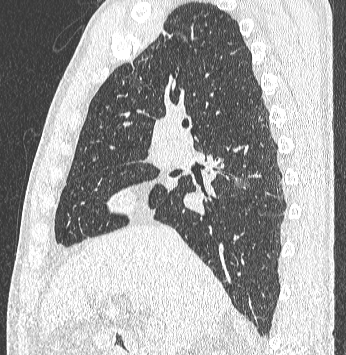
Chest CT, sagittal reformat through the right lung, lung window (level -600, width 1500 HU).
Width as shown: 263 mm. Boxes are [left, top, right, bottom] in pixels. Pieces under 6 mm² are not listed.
Two separate areas of tumor are outlined on this plane. The tumor lies within the mid right lung, with aerated lung around it, posteriorly. Part 1 measures about 10 x 6 mm. Part 2 measures about 5 x 3 mm. Only the margin of the tumor lies in this plane. Part 1. Its bounding box is [237, 180, 243, 191]. Part 2. Location on the image: [245, 180, 248, 186].